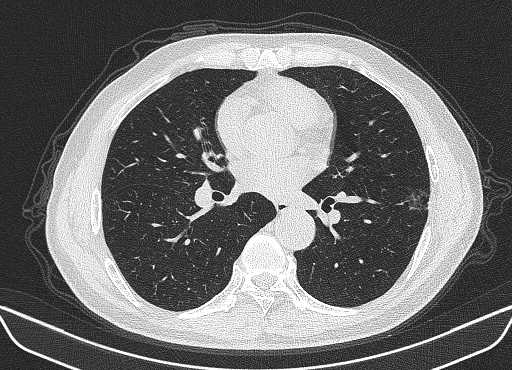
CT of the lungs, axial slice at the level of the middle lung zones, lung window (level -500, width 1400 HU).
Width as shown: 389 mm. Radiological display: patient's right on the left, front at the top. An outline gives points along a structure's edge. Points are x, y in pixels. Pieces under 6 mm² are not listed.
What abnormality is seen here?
There is a ground-glass nodule within the mid left lung, measuring about 1.9 x 1.8 cm on this slice. Primary lung cancer should be considered.
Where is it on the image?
Outline: (417, 189) (425, 192) (428, 196) (427, 199) (425, 200) (427, 203) (426, 205) (427, 208) (424, 211) (410, 210) (408, 202) (406, 200) (408, 196).